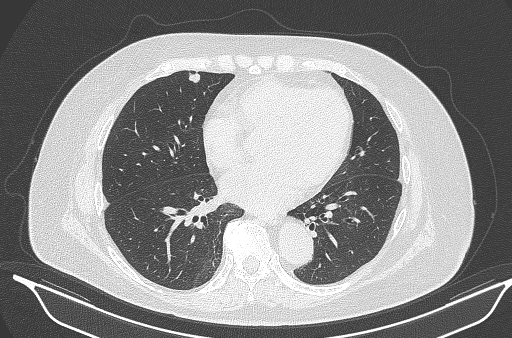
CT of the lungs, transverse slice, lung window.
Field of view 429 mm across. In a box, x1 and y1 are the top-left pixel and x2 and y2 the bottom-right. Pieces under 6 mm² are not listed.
This slice shows a solid nodule within the lower right lung, anteriorly, about 1.1 x 1.0 cm. Position: x1=189 y1=71 x2=200 y2=83. Suspicious for primary lung cancer.